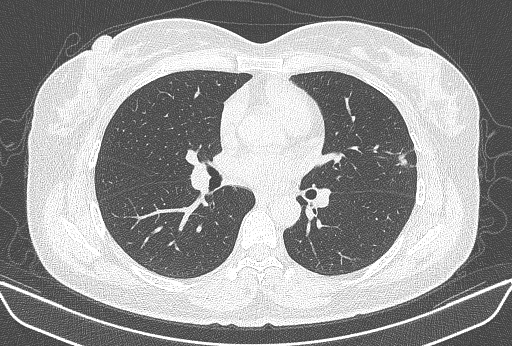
Thoracic CT, axial image through the mid lungs, lung window.
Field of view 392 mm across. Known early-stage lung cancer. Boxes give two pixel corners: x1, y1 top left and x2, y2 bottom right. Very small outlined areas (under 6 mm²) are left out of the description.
Description: Nodule in the mid left lung, surrounded by aerated lung, about 8 by 6 mm in this plane. The tumor is larger on the slices below. Location on the image: x1=398 y1=155 x2=407 y2=163.